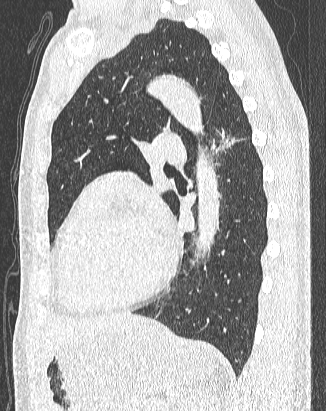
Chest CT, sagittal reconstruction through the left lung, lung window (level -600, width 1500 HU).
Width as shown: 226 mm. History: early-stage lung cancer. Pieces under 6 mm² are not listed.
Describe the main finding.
Nodule within the mid left lung, toward the back, about 2.0 x 1.5 cm in this plane. In keeping with the known early-stage lung cancer.